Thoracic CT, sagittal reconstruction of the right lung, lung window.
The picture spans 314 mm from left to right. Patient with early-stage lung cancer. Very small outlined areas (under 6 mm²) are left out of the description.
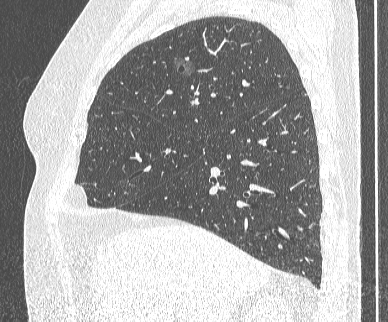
Description: A pure ground-glass nodule is seen within the upper right lung, with aerated lung around it; it measures about 21 by 20 mm here.
IMPRESSION: In keeping with the known early-stage lung cancer.